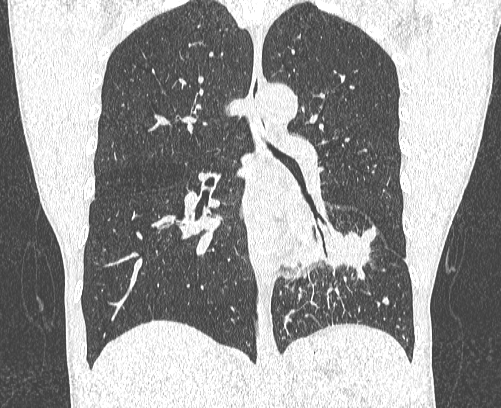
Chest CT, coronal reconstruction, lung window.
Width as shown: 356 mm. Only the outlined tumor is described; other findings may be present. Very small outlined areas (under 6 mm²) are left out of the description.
Description: There is a solid mass within the lower left lung, measuring about 38 x 30 mm on this plane.
Summary: Suspicious for primary lung cancer.